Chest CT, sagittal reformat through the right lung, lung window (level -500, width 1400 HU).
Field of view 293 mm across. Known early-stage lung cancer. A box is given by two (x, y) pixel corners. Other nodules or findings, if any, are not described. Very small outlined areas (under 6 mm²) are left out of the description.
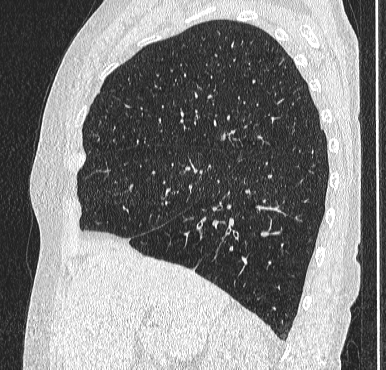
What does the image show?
A nodule is seen within the mid right lung, with aerated lung around it; it measures about 10 by 7 mm here. In keeping with the known early-stage lung cancer.
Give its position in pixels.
Location on the image: (220, 133)-(232, 142).